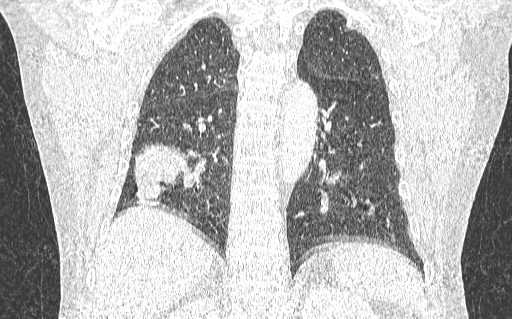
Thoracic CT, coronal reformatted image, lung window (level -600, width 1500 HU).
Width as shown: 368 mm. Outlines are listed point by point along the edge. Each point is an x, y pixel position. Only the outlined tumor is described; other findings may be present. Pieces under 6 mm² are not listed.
A solid mass is seen within the right lung; it measures about 4.5 x 3.3 cm here. Its outline runs through (153, 143) (160, 143) (161, 145) (166, 146) (177, 146) (185, 153) (185, 156) (180, 163) (179, 173) (174, 175) (172, 185) (162, 185) (159, 194) (139, 194) (136, 187) (137, 174) (135, 170) (135, 161) (138, 156) (143, 156) (145, 149). Concerning for primary lung cancer.